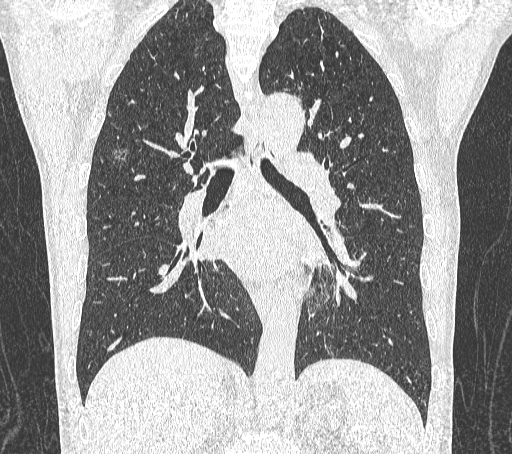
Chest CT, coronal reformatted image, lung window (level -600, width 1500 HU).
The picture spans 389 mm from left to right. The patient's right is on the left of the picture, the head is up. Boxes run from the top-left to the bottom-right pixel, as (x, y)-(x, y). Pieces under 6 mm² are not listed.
On this image: There is a nodule in the mid right lung, surrounded by aerated lung, measuring about 16 x 15 mm on this plane. Location on the image: (111, 147)-(129, 166).
IMPRESSION: Primary lung cancer should be considered.